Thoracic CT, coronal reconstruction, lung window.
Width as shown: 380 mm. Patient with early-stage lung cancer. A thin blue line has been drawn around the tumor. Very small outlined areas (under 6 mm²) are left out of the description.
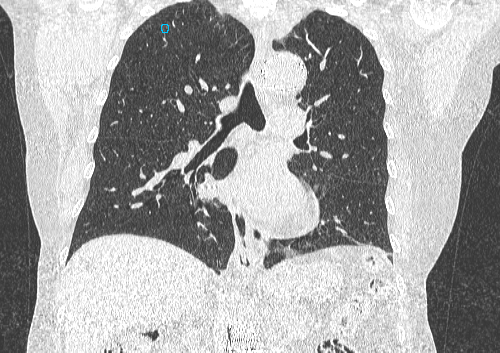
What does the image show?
There is a nodule in the upper right lung, surrounded by aerated lung, measuring about 6 by 5 mm on this plane. Only the margin of the tumor lies in this plane.